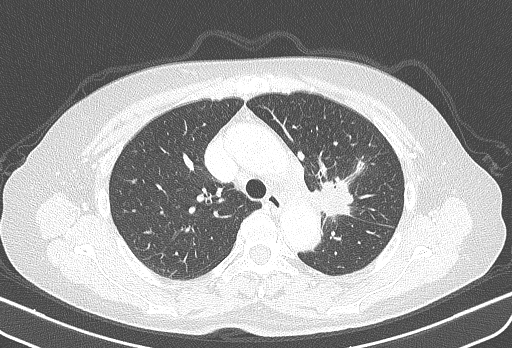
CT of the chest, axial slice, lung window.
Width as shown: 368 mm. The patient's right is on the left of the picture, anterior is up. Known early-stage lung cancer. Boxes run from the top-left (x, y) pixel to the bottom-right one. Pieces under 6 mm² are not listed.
Findings: A solid mass is seen in the upper left lung; it measures about 31 x 28 mm here. Its bounding box is (312, 180) to (351, 217).
IMPRESSION: This is the known early-stage lung cancer.